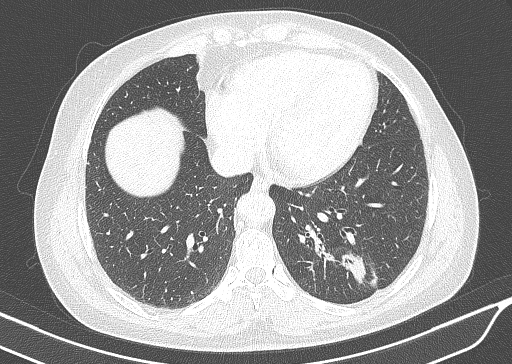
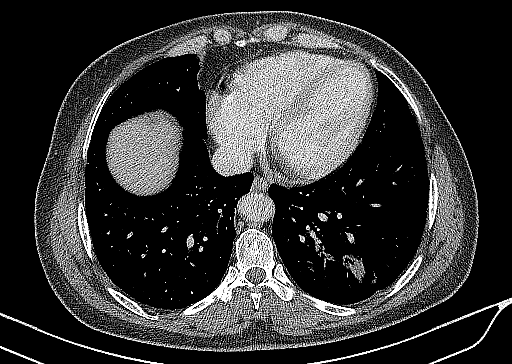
CT of the chest, transverse slice at the level of the lower lung zones, shown in a lung window and a soft-tissue window.
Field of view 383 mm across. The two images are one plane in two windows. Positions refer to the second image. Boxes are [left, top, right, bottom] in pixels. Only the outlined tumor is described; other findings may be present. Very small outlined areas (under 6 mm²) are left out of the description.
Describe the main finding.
There is a lesion in the lower left lung, surrounded by aerated lung, toward the back, measuring about 27 x 17 mm on this slice. The tumor is larger on the slices below.
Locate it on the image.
Position: [336, 254, 364, 281].